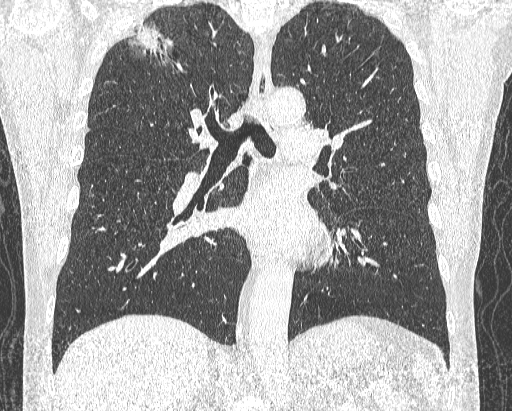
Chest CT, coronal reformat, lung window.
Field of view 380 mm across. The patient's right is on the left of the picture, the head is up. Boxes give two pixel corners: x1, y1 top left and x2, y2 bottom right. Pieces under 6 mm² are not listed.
A mass is seen in the upper right lung; it measures about 38 x 33 mm here. Location on the image: x1=129 y1=19 x2=172 y2=66. Suspicious for primary lung cancer.